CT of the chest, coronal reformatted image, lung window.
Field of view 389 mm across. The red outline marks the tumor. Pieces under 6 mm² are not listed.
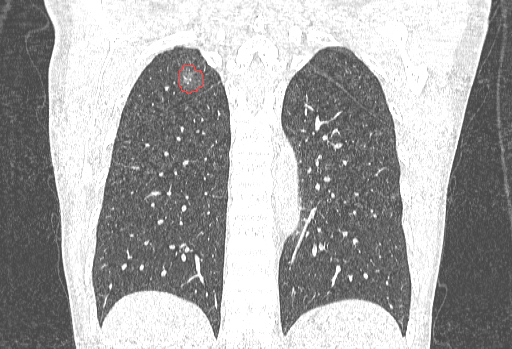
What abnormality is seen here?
Nodule in the upper right lung, surrounded by aerated lung, about 21 by 18 mm in this plane. Suspicious for primary lung cancer.